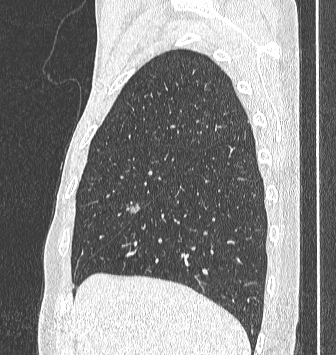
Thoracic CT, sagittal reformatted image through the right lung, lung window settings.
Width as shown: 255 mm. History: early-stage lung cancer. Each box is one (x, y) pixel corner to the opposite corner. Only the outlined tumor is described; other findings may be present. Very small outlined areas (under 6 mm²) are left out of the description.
{"findings": "There is a nodule within the right lung, with aerated lung around it, measuring about 10 x 8 mm on this plane.", "position": "(130, 204) to (141, 212).", "impression": "This is the known early-stage lung cancer."}